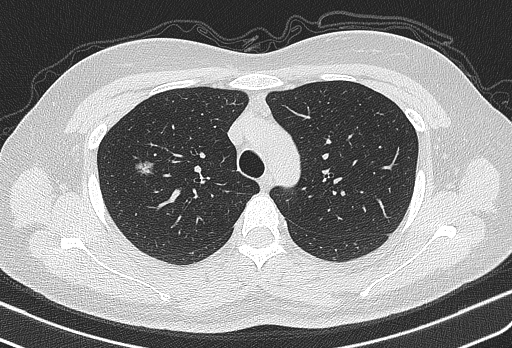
CT of the chest, axial image at the level of the upper lung zones, lung window settings.
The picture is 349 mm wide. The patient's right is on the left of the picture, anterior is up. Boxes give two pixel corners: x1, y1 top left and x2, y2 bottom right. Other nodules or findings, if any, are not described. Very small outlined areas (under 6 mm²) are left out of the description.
On this image: A nodule is seen within the upper right lung, with aerated lung around it; it measures about 13 x 11 mm here. It lies within x1=136 y1=160 x2=153 y2=175.
Conclusion: Suspicious for primary lung cancer.